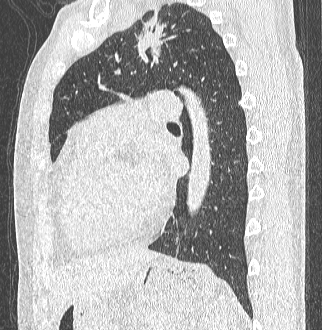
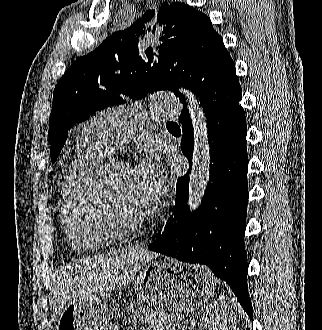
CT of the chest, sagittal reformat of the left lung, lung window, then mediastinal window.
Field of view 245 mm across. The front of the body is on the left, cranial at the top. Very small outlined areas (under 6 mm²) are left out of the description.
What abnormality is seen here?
A mass is seen in the upper left lung, surrounded by aerated lung; it measures about 4.0 x 2.2 cm here. Primary lung cancer should be considered.